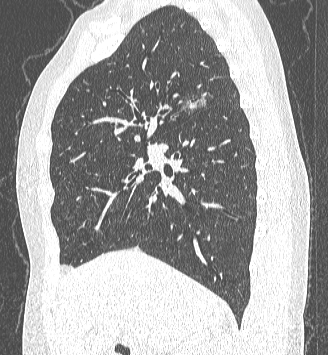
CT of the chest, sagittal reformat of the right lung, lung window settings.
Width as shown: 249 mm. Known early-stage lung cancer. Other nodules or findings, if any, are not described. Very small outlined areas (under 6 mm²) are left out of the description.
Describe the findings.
There is a nodule in the right lung, surrounded by aerated lung, toward the back, measuring about 22 x 16 mm on this plane. This is the known early-stage lung cancer.